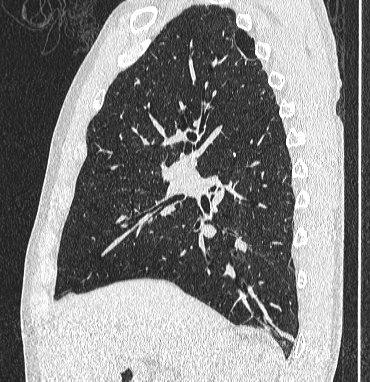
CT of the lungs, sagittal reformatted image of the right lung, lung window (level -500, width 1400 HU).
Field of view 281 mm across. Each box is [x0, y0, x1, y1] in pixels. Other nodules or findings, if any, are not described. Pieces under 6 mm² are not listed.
Description: The outlined tumor is cut in two separate parts on this plane. The tumor lies within the lower right lung, toward the back. Part 1 measures about 7 x 6 mm. Part 2 measures about 5 x 3 mm. Only the margin of the tumor lies in this plane. Part 1. Location on the image: [240, 245, 246, 252]. Part 2. It lies within [248, 246, 251, 252].